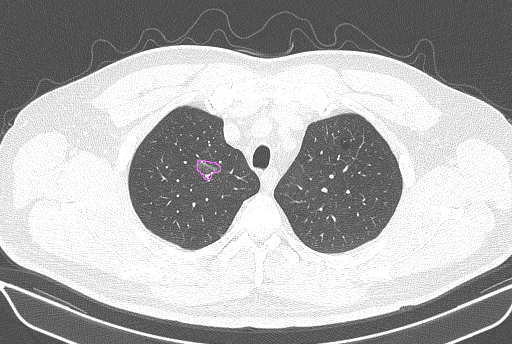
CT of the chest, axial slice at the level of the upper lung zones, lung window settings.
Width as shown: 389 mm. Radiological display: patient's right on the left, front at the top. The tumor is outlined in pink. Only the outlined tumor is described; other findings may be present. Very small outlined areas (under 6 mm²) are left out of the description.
Description: There is a nodule in the upper right lung, surrounded by aerated lung, measuring about 18 x 14 mm on this slice.
IMPRESSION: Suspicious for primary lung cancer.